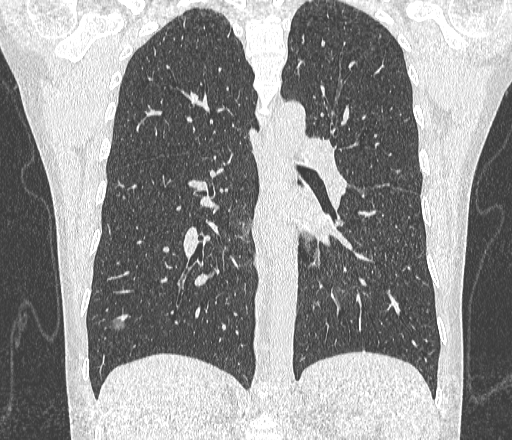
Chest CT, coronal reconstruction, lung window.
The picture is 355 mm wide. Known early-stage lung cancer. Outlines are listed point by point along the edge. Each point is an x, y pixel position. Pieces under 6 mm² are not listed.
Findings: A ground-glass nodule is seen in the lower right lung, surrounded by aerated lung; it measures about 13 x 12 mm here. Its edge follows 116,316 125,317 126,328 124,331 115,331 112,320.
Conclusion: This is the known early-stage lung cancer.